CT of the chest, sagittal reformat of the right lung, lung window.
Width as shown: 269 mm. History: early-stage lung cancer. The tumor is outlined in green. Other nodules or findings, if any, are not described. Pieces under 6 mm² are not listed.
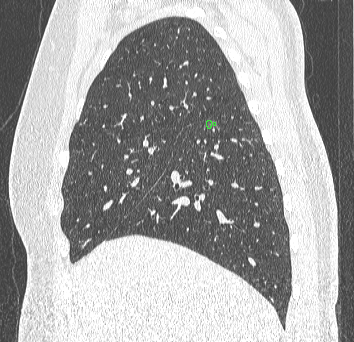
There is a nodule in the mid right lung, surrounded by aerated lung, toward the back, measuring about 5 x 3 mm on this plane. Only the margin of the tumor lies in this plane.